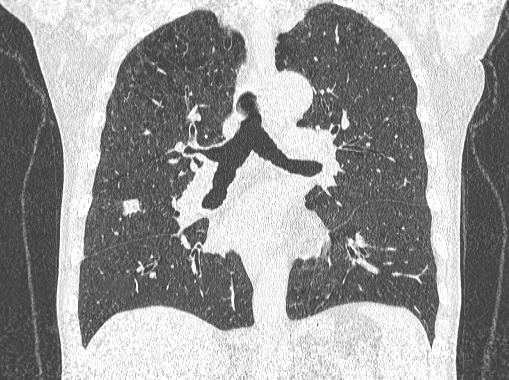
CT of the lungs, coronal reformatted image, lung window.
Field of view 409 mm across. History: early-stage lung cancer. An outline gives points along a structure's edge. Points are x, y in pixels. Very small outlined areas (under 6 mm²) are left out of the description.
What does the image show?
This plane shows a solid nodule within the right lung, with aerated lung around it, about 1.7 x 1.5 cm. This is the known early-stage lung cancer.
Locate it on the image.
Outline: 128,198 138,198 139,199 139,206 135,215 129,215 128,213 123,212 122,204 124,202 126,202.